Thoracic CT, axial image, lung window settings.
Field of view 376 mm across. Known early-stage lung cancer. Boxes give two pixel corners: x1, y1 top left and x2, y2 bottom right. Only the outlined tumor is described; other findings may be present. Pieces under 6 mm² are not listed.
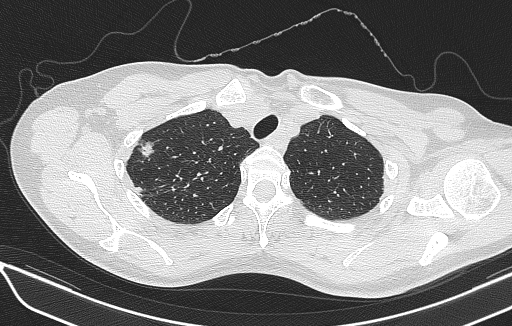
FINDINGS: A nodule is seen in the upper right lung, surrounded by aerated lung; it measures about 14 by 13 mm here. Position: x1=139 y1=140 x2=153 y2=157.
Impression: This is the known early-stage lung cancer.